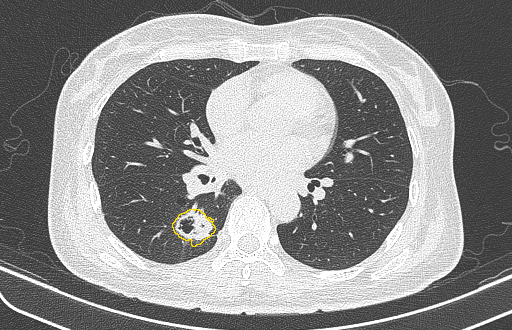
CT of the lungs, axial image through the mid lungs, lung window.
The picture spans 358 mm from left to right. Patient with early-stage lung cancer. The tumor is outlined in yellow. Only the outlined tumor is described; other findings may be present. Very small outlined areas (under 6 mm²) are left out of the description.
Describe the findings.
There is a nodule within the mid right lung, toward the back, measuring about 3.0 x 2.5 cm on this slice. In keeping with the known early-stage lung cancer.